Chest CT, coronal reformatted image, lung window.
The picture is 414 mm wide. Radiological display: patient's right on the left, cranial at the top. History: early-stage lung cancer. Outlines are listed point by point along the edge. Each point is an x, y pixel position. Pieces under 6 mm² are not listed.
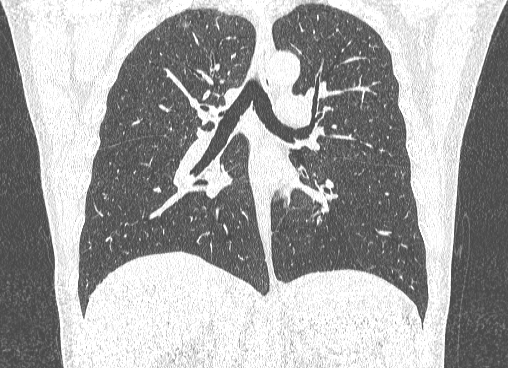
- Findings: Nodule within the upper right lung, with aerated lung around it, about 12 x 8 mm in this plane.
- Position: Its edge follows 182,21 184,22 189,21 190,25 193,27 193,30 190,31 188,30 187,26 185,27 182,26.
- Impression: This is the known early-stage lung cancer.